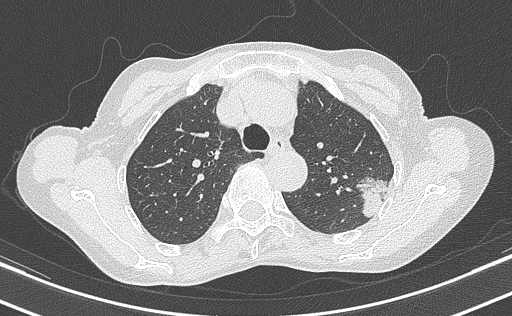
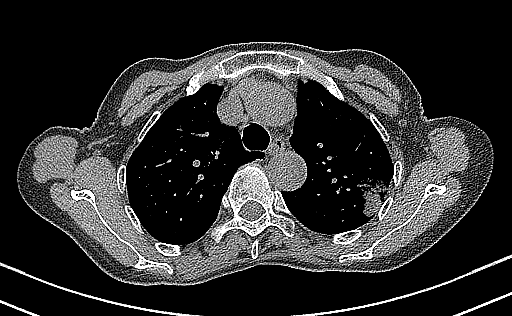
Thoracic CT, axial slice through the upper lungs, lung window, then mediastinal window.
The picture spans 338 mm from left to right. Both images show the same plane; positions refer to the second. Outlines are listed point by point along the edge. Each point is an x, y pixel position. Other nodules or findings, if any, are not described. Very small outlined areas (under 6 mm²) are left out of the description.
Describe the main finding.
This slice shows a solid lesion within the upper left lung, about 28 x 26 mm. Concerning for primary lung cancer.
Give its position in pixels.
Its outline runs through 372,175 375,175 378,178 385,178 389,183 389,190 385,195 382,210 377,215 365,214 358,206 358,203 363,198 355,196 351,191 351,183 354,180 363,180 367,176.